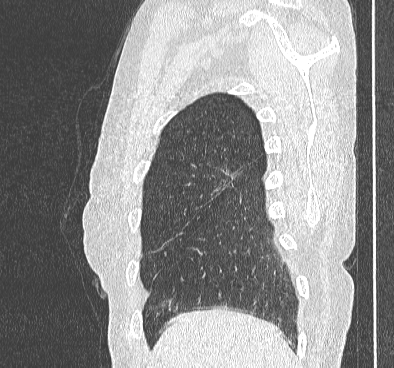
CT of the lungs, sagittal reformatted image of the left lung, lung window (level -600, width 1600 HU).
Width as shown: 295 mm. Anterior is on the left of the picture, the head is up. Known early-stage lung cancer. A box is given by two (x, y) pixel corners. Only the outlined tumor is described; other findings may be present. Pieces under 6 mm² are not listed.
On this image: Nodule within the mid left lung, with aerated lung around it, about 7 by 6 mm in this plane. Only the margin of the tumor lies in this plane. Location on the image: (226, 180)-(232, 186).